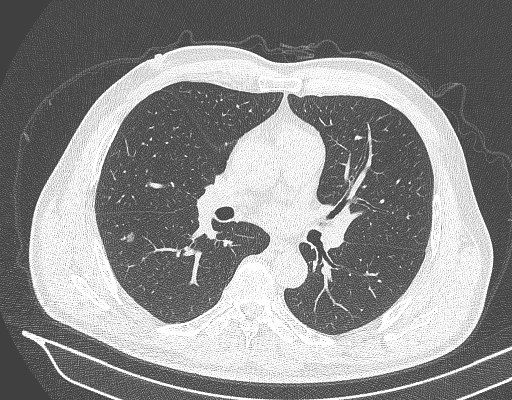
Chest CT, transverse slice at the level of the middle lung zones, lung window (level -650, width 1500 HU).
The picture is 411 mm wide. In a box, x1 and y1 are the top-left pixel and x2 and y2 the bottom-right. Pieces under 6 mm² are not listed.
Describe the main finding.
Nodule in the mid right lung, surrounded by aerated lung, about 11 x 8 mm in this plane. Concerning for primary lung cancer.
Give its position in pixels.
It lies within x1=123 y1=232 x2=135 y2=242.